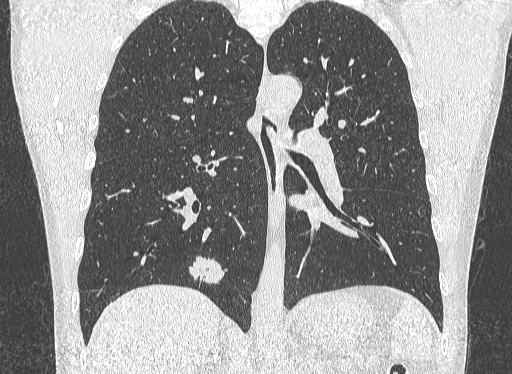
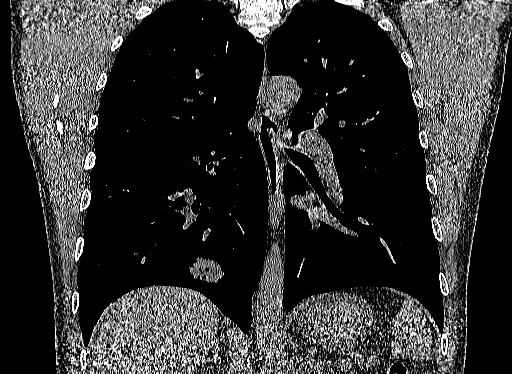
CT of the lungs, coronal reconstruction, lung window, then mediastinal window.
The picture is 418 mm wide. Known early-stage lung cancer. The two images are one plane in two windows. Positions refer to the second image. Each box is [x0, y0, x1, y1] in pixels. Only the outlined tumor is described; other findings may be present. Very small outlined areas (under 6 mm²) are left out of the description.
On this image: A solid mass is seen in the lower right lung; it measures about 3.0 x 2.5 cm here. Its bounding box is [190, 255, 223, 284].
Summary: This is the known early-stage lung cancer.